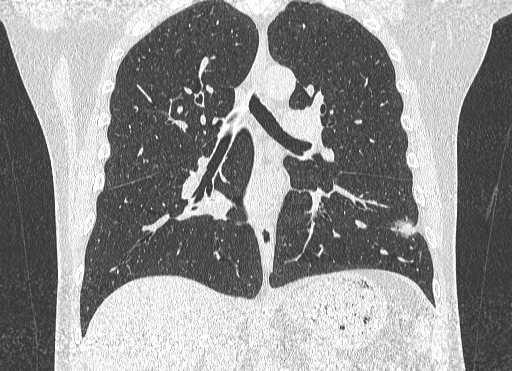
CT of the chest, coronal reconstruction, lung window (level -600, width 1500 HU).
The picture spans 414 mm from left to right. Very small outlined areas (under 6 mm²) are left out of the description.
Description: Nodule in the lower left lung, surrounded by aerated lung, about 2.4 x 1.9 cm in this plane.
Summary: Suspicious for primary lung cancer.